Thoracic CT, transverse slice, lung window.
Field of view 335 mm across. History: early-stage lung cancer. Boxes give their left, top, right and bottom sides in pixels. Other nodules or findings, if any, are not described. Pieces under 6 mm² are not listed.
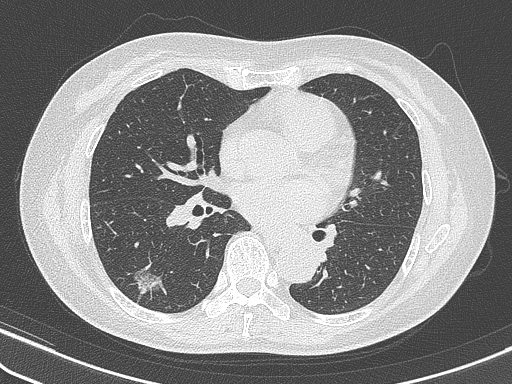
- Findings: A nodule is seen in the mid right lung, surrounded by aerated lung, toward the back; it measures about 19 by 15 mm here.
- Position: Its bounding box is left=135, top=271, right=162, bottom=293.
- Impression: This is the known early-stage lung cancer.